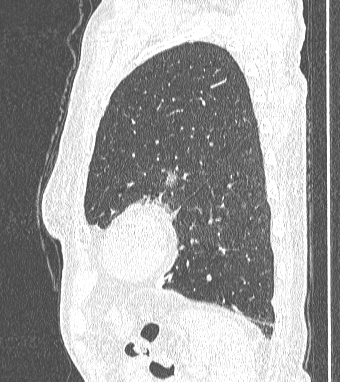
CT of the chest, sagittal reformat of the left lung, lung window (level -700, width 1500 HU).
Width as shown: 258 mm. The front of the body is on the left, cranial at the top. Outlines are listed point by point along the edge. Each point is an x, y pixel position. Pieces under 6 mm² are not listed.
On this image: There is a nodule within the mid left lung, with aerated lung around it, measuring about 14 by 12 mm on this plane. Its edge follows 169,170 175,170 178,174 176,186 173,185 167,186 166,175.
IMPRESSION: Suspicious for primary lung cancer.